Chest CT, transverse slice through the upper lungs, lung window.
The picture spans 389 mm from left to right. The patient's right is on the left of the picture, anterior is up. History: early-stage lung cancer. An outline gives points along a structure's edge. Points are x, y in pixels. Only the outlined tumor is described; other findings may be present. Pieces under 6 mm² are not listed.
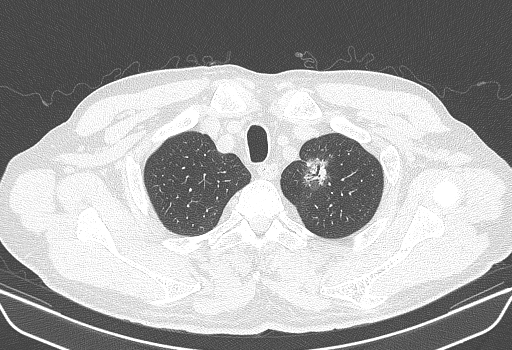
Findings: This slice shows a nodule in the upper left lung, surrounded by aerated lung, about 2.6 x 2.4 cm. Outline: 310,158 324,158 328,161 328,164 325,166 327,168 329,178 326,181 326,185 318,189 309,187 304,183 303,172 305,169 303,167 303,164 306,161 308,161.
Impression: In keeping with the known early-stage lung cancer.